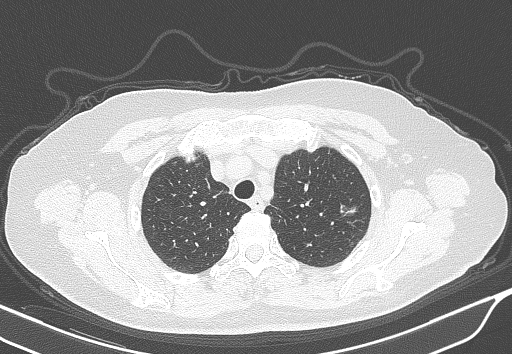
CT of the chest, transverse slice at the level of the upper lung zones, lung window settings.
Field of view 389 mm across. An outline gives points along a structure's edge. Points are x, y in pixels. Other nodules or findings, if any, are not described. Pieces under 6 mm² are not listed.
- Findings: There is a nodule in the upper left lung, surrounded by aerated lung, measuring about 1.6 x 1.2 cm on this slice.
- Position: Its outline runs through 342,203 345,203 352,207 353,206 356,207 357,210 351,217 356,218 348,218 342,215 339,211 340,205.
- Impression: Concerning for primary lung cancer.